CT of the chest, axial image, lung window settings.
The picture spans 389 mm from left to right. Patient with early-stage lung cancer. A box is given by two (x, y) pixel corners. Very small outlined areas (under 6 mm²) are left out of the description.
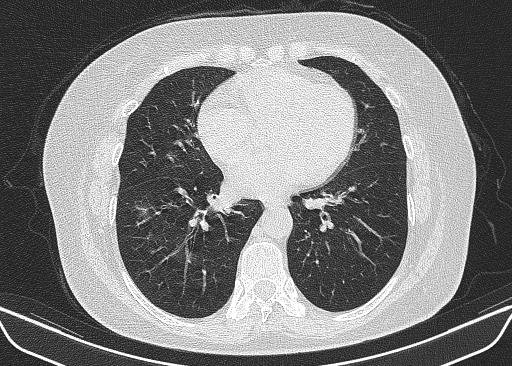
{"findings": "Nodule within the right lung, with aerated lung around it, about 1.7 x 1.5 cm in this plane.", "position": "(134, 200)-(154, 219).", "impression": "This is the known early-stage lung cancer."}